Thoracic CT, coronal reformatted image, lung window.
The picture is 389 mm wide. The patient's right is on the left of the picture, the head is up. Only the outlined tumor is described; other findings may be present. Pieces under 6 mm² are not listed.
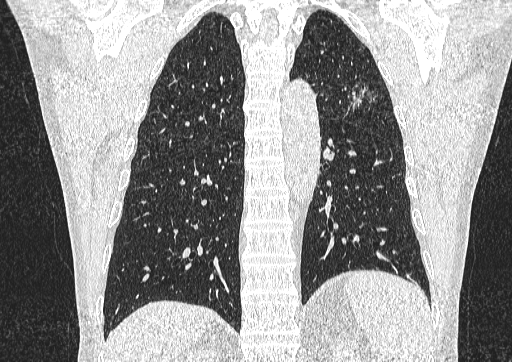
A nodule is seen in the upper left lung, surrounded by aerated lung; it measures about 2.3 x 2.1 cm here. Concerning for primary lung cancer.